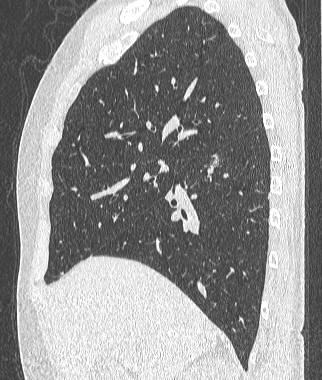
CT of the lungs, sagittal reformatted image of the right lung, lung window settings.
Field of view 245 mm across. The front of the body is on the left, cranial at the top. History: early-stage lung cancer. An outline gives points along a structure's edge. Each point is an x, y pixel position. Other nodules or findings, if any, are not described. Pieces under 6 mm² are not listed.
- Findings: A nodule is seen within the mid right lung, with aerated lung around it, posteriorly; it measures about 2.0 x 1.5 cm here.
- Position: Its edge follows 214,153 223,155 223,161 227,162 226,165 223,161 222,162 222,170 220,171 219,175 217,174 217,171 213,171 210,166 207,173 205,171 205,165 209,162 210,158 214,156.
- Impression: In keeping with the known early-stage lung cancer.